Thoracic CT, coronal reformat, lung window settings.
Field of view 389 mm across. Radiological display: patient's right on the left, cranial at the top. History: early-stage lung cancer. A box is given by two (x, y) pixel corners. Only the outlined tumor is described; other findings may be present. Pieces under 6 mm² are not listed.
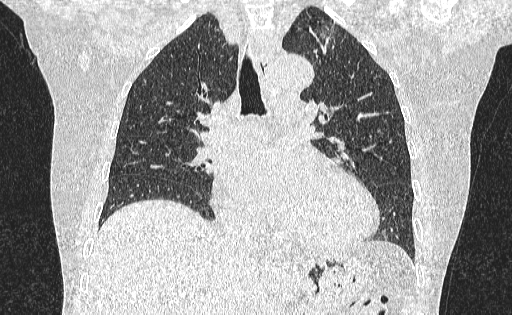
Description: This plane shows a nodule in the upper left lung, about 2.6 x 1.8 cm. It lies within (316, 20)-(339, 52).
Impression: In keeping with the known early-stage lung cancer.